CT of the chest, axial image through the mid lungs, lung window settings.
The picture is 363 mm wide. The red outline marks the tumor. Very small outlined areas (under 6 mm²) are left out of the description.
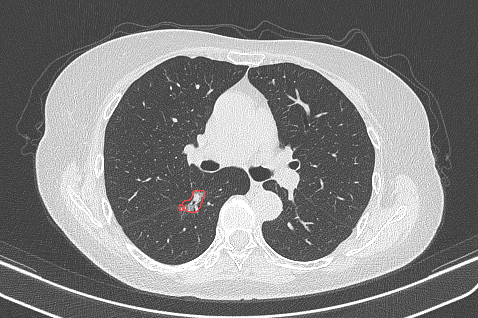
Description: Two separate areas of tumor are outlined on this slice. The tumor lies within the mid right lung. Part 1 measures about 1.9 x 1.2 cm. Part 2 measures about 4 by 3 mm.
Conclusion: Suspicious for primary lung cancer.